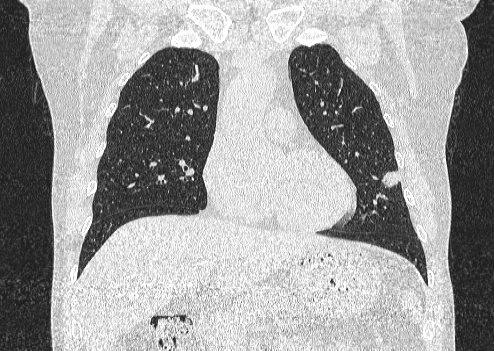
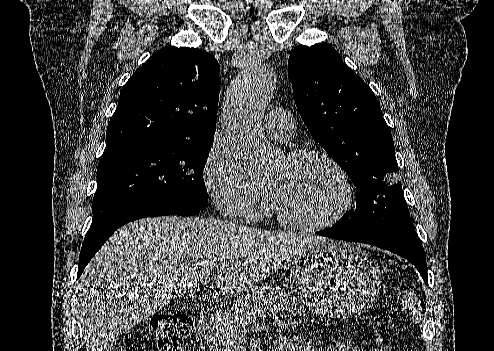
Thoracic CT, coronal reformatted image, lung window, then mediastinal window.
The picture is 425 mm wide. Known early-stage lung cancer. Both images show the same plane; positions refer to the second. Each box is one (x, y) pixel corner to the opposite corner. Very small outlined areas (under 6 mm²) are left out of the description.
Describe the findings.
A solid nodule is seen in the left lung; it measures about 19 by 17 mm here. In keeping with the known early-stage lung cancer.
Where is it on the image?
Position: (380, 167) to (400, 187).